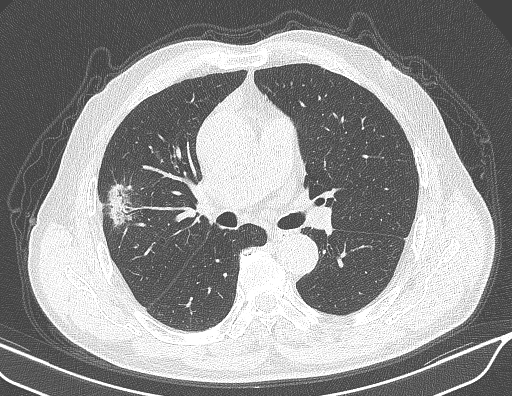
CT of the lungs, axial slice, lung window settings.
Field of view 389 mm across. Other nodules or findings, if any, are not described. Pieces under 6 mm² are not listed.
{"findings": "This slice shows a mass within the mid right lung, with aerated lung around it, about 36 by 27 mm.", "impression": "Concerning for primary lung cancer."}